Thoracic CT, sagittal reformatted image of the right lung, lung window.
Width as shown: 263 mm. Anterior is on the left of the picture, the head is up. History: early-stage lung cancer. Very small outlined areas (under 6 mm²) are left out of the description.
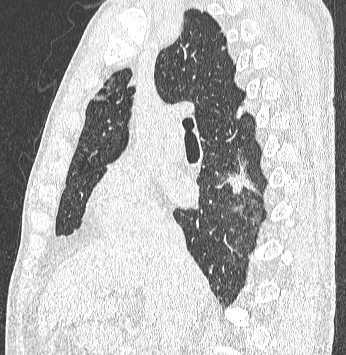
Findings: This plane shows a nodule in the mid right lung, posteriorly, about 2.5 x 2.3 cm.
Impression: In keeping with the known early-stage lung cancer.